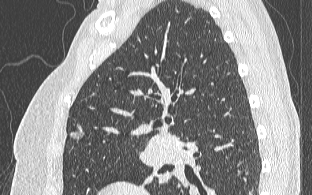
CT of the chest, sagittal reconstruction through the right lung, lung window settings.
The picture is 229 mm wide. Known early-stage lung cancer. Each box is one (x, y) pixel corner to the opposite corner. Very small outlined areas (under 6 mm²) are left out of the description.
Nodule in the right lung, surrounded by aerated lung, toward the front, about 15 by 12 mm in this plane. Location on the image: (68, 123) to (85, 141). This is the known early-stage lung cancer.